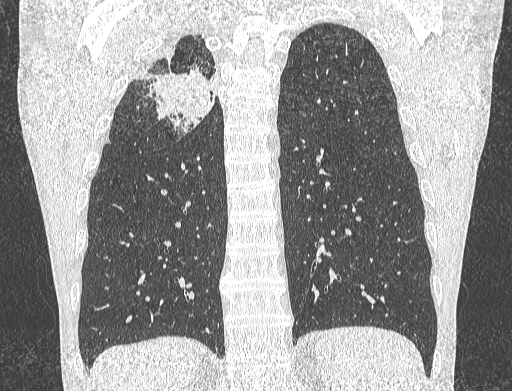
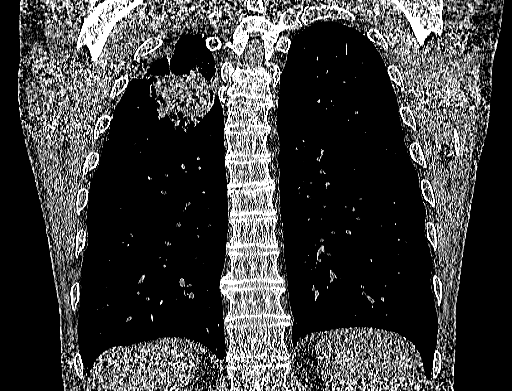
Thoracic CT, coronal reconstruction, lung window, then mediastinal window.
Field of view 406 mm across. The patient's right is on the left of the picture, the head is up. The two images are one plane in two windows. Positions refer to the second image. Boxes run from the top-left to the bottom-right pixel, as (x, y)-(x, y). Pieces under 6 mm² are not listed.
Findings: Solid mass within the upper right lung, about 5.9 x 5.2 cm in this plane. It has a median density of about 10 HU. Position: (146, 69)-(213, 129).
Summary: Suspicious for primary lung cancer.